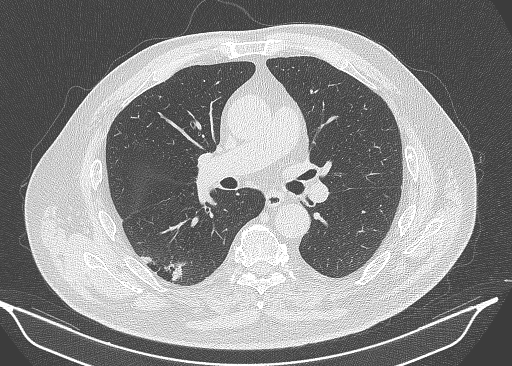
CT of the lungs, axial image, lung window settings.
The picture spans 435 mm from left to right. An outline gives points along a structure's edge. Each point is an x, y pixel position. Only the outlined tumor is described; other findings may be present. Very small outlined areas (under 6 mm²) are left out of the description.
On this image: This slice shows a lesion in the mid right lung, surrounded by aerated lung, toward the back, about 1.8 x 1.4 cm. Its outline runs through 177,262 181,263 183,268 183,275 180,280 173,279 172,276 173,274 169,273 167,271 167,269 172,265 170,263 173,264.
Impression: Suspicious for primary lung cancer.